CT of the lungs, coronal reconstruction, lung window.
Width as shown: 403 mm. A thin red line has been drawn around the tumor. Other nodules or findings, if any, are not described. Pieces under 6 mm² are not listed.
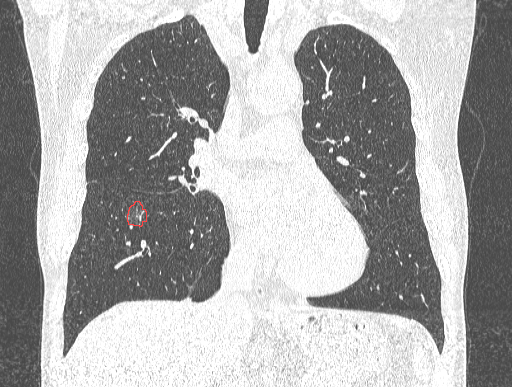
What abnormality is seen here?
A nodule is seen in the right lung, surrounded by aerated lung; it measures about 1.9 x 1.5 cm here. Concerning for primary lung cancer.